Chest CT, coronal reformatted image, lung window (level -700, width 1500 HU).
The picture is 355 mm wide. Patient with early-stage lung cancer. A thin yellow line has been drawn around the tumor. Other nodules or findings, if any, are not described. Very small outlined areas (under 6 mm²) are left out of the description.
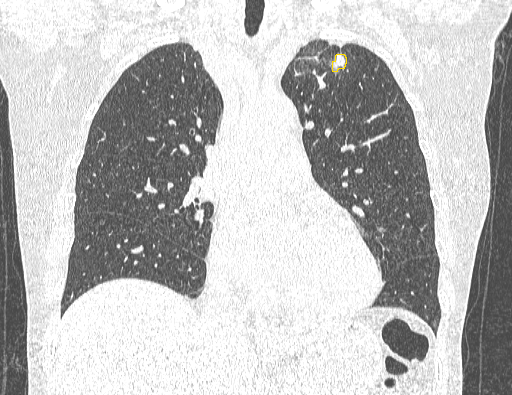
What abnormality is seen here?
There is a nodule in the upper left lung, surrounded by aerated lung, measuring about 13 by 9 mm on this plane. Only the margin of the tumor lies in this plane.